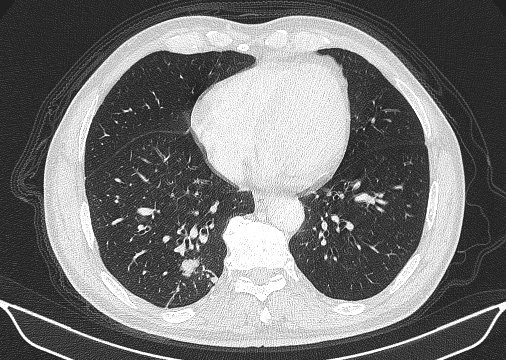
CT of the lungs, 6 axial slices from top to bottom, lung window (level -500, width 1400 HU).
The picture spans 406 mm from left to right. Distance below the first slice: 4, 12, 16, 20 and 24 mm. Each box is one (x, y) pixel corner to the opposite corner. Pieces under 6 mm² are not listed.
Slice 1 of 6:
The outlined tumor is cut in two separate parts on this slice. The tumor lies within the lower right lung, with aerated lung around it, toward the back. Part 1 measures about 2.3 x 2.1 cm. Part 2 measures about 6 by 4 mm. The tumor is larger on the slices below. Part 1. Its bounding box is (179, 257) to (204, 282). Part 2. Its bounding box is (210, 272) to (214, 278).
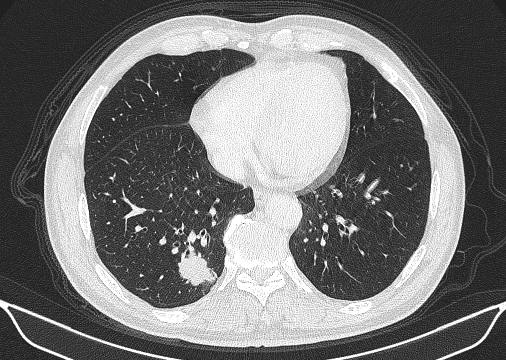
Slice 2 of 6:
There is a solid mass within the lower right lung, toward the back, measuring about 34 x 27 mm on this slice.
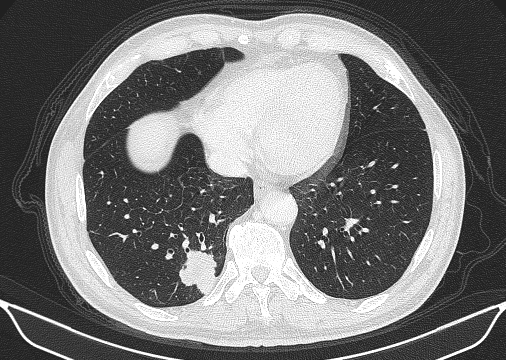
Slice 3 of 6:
At this level it is about 37 by 34 mm.
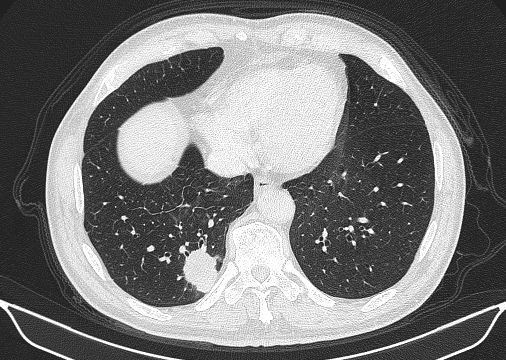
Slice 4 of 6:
The solid mass measures about 3.6 x 3.4 cm here.
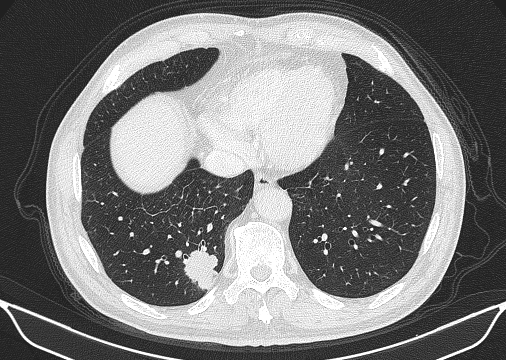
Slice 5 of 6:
The solid mass measures about 34 x 29 mm here.
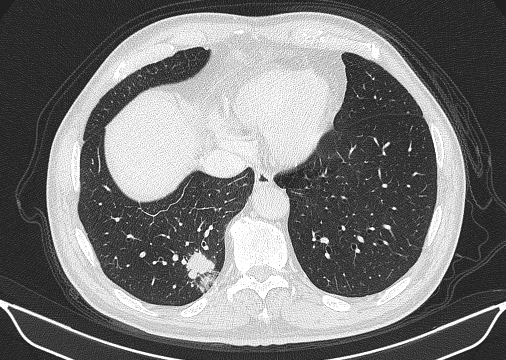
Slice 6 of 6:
Solid mass within the lower right lung, toward the back, about 31 x 27 mm in this plane.
Impression: Solid mass measuring 37 x 34 mm on its widest slice and 35 mm from top to bottom, volume about 18 mL. Suspicious for primary lung cancer.